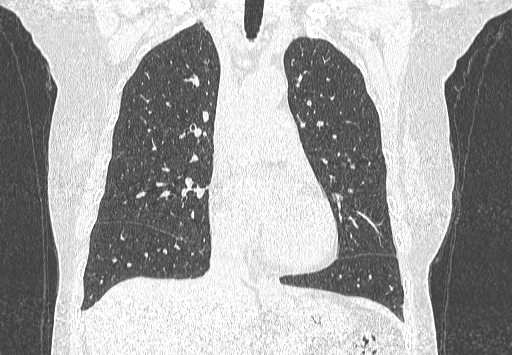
Thoracic CT, coronal reformatted image, lung window (level -650, width 1500 HU).
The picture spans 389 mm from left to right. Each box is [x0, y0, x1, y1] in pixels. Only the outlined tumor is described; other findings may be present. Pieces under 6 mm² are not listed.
Two separate areas of tumor are outlined on this plane. The tumor lies in the upper right lung, surrounded by aerated lung. Part 1 measures about 5 by 4 mm. Part 2 measures about 4 by 4 mm. This plane passes near the tumor's edge. Part 1. Its bounding box is [204, 59, 209, 64]. Part 2. It lies within [206, 68, 209, 71].